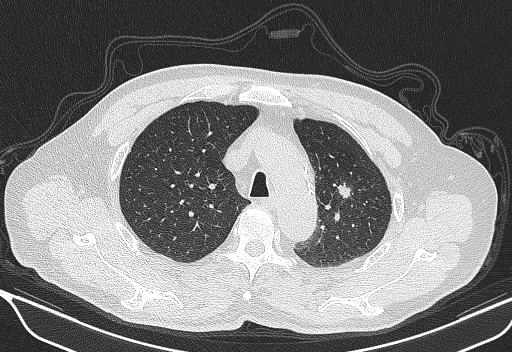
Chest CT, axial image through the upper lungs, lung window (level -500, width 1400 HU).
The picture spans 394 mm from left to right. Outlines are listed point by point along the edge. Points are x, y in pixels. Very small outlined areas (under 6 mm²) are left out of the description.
FINDINGS: This slice shows a solid nodule within the upper left lung, with aerated lung around it, about 12 by 11 mm. Its edge follows 341,184 347,185 351,187 352,189 346,198 338,190 338,187.
IMPRESSION: Primary lung cancer should be considered.